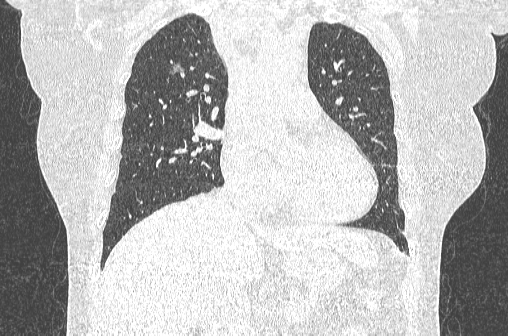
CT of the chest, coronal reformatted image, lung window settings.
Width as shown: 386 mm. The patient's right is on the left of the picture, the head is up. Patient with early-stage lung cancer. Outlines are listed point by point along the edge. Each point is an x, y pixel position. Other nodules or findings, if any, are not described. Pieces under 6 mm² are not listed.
There is a nodule within the upper right lung, with aerated lung around it, measuring about 14 by 10 mm on this plane. This plane passes near the tumor's edge. Its outline runs through 176,62 180,63 180,65 184,68 184,71 175,71 171,77 168,73.